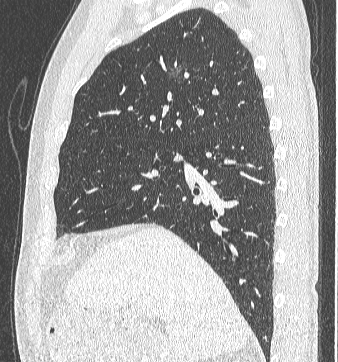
CT of the chest, sagittal reformat of the right lung, lung window.
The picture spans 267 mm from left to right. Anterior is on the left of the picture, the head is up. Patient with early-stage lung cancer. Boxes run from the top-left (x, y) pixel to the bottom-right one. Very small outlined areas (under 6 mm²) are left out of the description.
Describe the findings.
Nodule in the upper right lung, surrounded by aerated lung, about 17 x 12 mm in this plane. In keeping with the known early-stage lung cancer.
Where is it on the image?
It lies within (167, 60) to (180, 81).